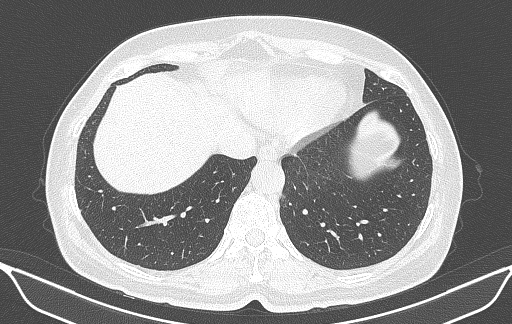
CT of the lungs, axial image through the lower lungs, lung window settings.
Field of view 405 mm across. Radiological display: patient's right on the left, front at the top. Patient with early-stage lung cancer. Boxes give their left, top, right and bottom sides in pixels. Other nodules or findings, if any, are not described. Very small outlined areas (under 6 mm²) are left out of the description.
On this image: Nodule within the lower left lung, about 5 by 5 mm in this plane. The tumor is larger on the slices above. It lies within left=286, top=200, right=291, bottom=205.